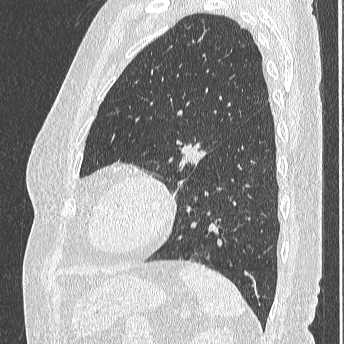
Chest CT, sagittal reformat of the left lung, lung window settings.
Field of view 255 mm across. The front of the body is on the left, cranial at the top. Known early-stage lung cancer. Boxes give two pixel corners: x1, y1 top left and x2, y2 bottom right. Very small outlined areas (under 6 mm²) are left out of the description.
Description: A solid nodule is seen within the mid left lung, with aerated lung around it; it measures about 2.2 x 1.9 cm here. It lies within x1=179 y1=142 x2=205 y2=165.
IMPRESSION: This is the known early-stage lung cancer.